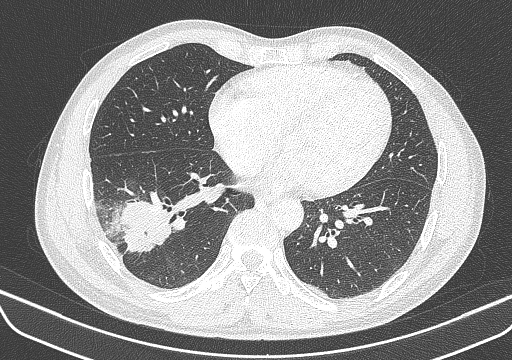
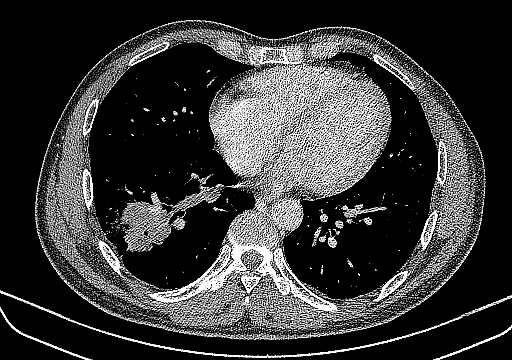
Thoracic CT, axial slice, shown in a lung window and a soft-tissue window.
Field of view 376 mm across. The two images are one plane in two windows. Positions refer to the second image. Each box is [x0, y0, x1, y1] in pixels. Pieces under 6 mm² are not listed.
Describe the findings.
A solid mass is seen in the lower right lung, posteriorly; it measures about 4.5 x 4.3 cm here. Primary lung cancer should be considered.
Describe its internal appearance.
It has a median CT number of about 40 HU.
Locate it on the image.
Position: [114, 197, 171, 252].